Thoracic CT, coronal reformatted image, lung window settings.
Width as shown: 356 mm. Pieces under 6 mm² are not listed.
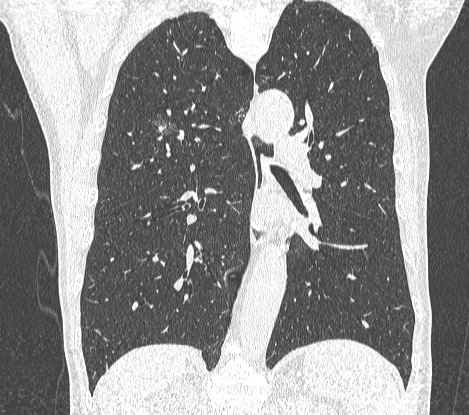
- Findings: A nodule is seen in the right lung, surrounded by aerated lung; it measures about 20 x 16 mm here.
- Impression: Suspicious for primary lung cancer.